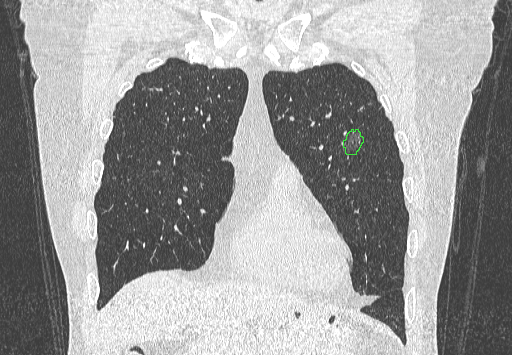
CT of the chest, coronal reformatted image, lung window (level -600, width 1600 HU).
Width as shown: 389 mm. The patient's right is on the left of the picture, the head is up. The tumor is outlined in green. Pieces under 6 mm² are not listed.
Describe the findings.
This plane shows a pure ground-glass nodule within the mid left lung, with aerated lung around it, about 2.0 x 1.3 cm. Primary lung cancer should be considered.